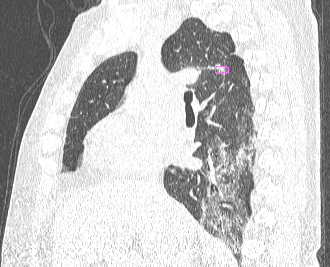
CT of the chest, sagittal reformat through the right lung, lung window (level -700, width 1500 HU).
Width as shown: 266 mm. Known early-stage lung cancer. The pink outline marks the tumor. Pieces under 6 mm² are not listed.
There is a lesion in the right lung, toward the back, measuring about 10 x 6 mm on this plane. Only the margin of the tumor lies in this plane.